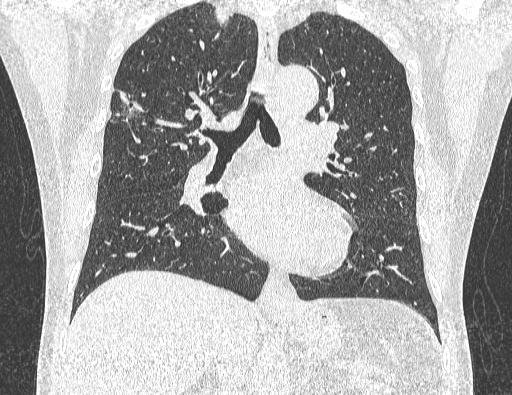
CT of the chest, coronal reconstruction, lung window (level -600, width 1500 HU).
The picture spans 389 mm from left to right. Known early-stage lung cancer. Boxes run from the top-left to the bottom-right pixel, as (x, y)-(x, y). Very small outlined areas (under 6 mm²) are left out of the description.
Description: The outlined tumor is cut in two separate parts on this plane. The tumor lies in the upper right lung, surrounded by aerated lung. Part 1 measures about 2.7 x 1.9 cm. Part 2 measures about 5 x 3 mm. Part 1. Position: (119, 91)-(144, 125). Part 2. Position: (118, 111)-(121, 116).
IMPRESSION: This is the known early-stage lung cancer.